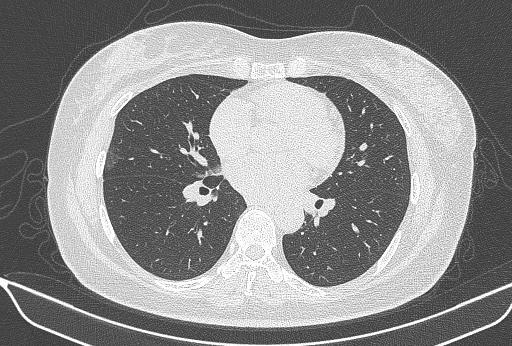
CT of the chest, transverse slice, lung window (level -600, width 1600 HU).
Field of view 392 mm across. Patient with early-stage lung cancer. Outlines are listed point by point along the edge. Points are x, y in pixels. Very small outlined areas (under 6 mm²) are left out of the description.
There is a nodule in the mid right lung, measuring about 16 x 10 mm on this slice. Outline: 111,150 114,150 115,153 120,153 117,156 117,165 114,167 113,170 109,170 106,168 107,160 109,156 108,151. This is the known early-stage lung cancer.